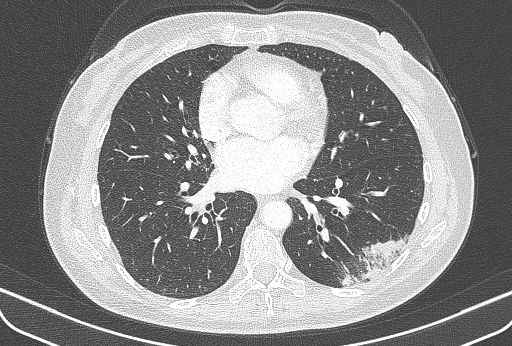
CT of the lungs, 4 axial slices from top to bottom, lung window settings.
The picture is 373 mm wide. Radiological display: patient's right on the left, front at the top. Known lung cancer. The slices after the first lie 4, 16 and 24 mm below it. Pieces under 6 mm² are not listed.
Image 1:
A mass is seen in the lower left lung, toward the back; it measures about 39 x 24 mm here.
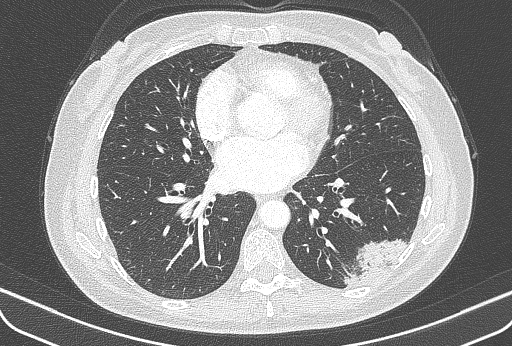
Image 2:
The mass measures about 5.6 x 2.9 cm here.
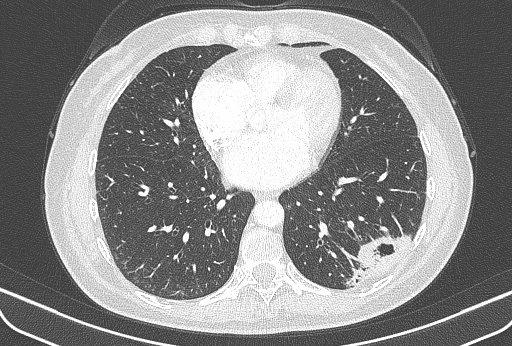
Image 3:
At this level it is about 59 x 35 mm.
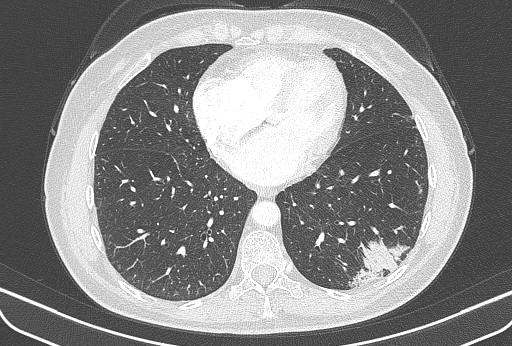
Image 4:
At this level it is about 4.9 x 2.8 cm.
IMPRESSION: The mass measures 59 x 35 mm at its widest and spans 45 mm craniocaudally. This is the known lung cancer.